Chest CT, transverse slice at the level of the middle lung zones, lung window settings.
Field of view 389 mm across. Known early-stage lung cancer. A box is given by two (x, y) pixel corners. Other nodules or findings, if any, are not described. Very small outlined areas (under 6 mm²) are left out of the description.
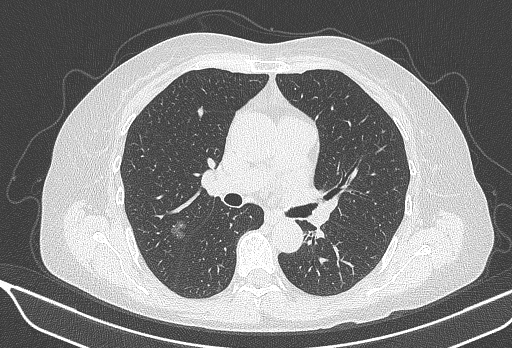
Findings: Ground-glass nodule within the mid right lung, with aerated lung around it, toward the back, about 16 by 13 mm in this plane. It lies within (171, 220)-(186, 239).
IMPRESSION: This is the known early-stage lung cancer.